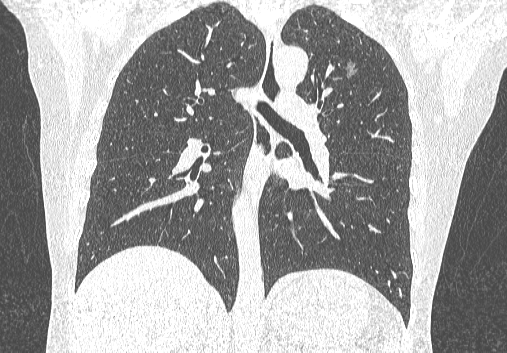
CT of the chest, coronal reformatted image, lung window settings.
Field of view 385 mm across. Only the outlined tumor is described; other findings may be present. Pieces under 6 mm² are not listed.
Description: Nodule in the upper left lung, surrounded by aerated lung, about 15 x 11 mm in this plane.
Impression: Concerning for primary lung cancer.